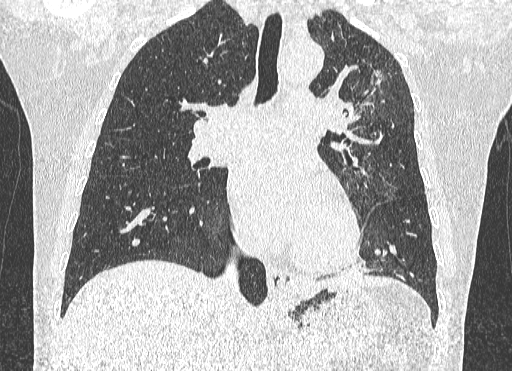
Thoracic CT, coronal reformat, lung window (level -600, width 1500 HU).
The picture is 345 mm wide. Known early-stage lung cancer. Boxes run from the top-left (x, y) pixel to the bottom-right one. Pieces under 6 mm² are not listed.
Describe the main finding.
The outlined tumor is cut in two separate parts on this plane. The tumor lies in the left lung, surrounded by aerated lung. Part 1 measures about 10 x 7 mm. Part 2 measures about 5 by 3 mm. Only the margin of the tumor lies in this plane.
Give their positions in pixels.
Part 1. Location on the image: (365, 92) to (372, 104). Part 2. It lies within (361, 98) to (363, 104).